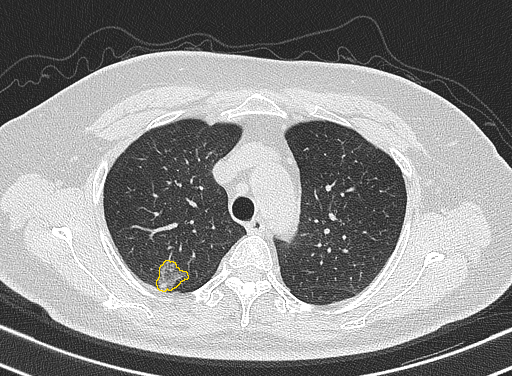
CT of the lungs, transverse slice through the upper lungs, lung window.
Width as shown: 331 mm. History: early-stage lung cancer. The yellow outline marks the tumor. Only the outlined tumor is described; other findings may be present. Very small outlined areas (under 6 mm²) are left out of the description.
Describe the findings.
There is a nodule within the upper right lung, posteriorly, measuring about 21 x 18 mm on this slice. This is the known early-stage lung cancer.